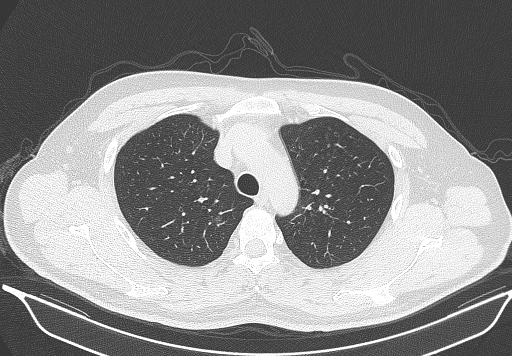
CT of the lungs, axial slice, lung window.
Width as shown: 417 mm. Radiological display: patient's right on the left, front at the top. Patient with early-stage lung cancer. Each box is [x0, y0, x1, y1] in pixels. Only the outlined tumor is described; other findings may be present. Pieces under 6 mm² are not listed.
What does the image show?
This slice shows a nodule in the upper right lung, about 9 x 8 mm. In keeping with the known early-stage lung cancer.
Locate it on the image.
Location on the image: [212, 216, 222, 224].